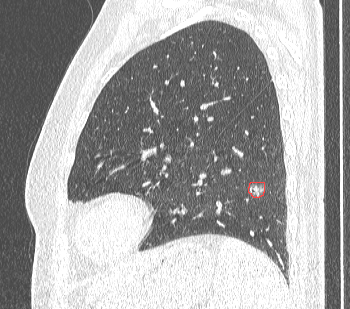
Chest CT, sagittal reformatted image of the left lung, lung window settings.
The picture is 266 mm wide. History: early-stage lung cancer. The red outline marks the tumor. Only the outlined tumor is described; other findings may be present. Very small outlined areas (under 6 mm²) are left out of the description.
There is a nodule in the lower left lung, surrounded by aerated lung, toward the back, measuring about 13 x 12 mm on this plane. This is the known early-stage lung cancer.